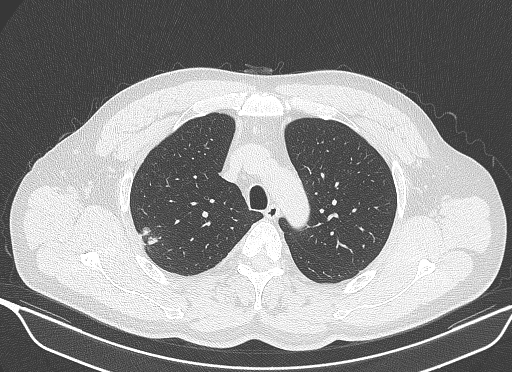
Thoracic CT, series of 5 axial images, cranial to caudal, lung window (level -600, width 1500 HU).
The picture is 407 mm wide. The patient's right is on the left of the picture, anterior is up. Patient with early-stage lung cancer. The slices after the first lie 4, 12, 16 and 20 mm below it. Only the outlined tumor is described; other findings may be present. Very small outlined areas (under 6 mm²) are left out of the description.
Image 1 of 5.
Nodule within the upper right lung, toward the back, about 17 by 12 mm in this plane.
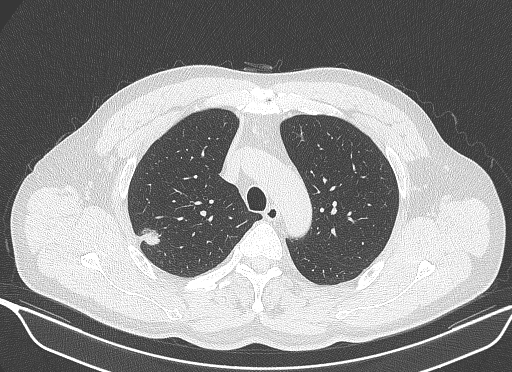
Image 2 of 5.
A nodule is seen in the upper right lung, surrounded by aerated lung, toward the back; it measures about 17 x 15 mm here.
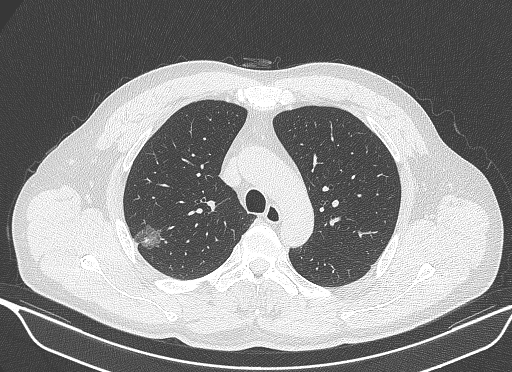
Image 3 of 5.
There is a nodule in the upper right lung, toward the back, measuring about 24 by 20 mm on this slice.
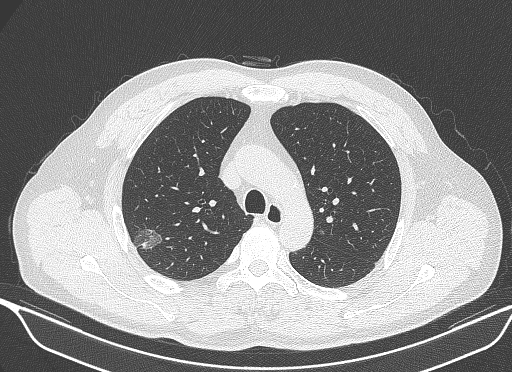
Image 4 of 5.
There is a nodule within the upper right lung, with aerated lung around it, posteriorly, measuring about 23 x 18 mm on this slice.
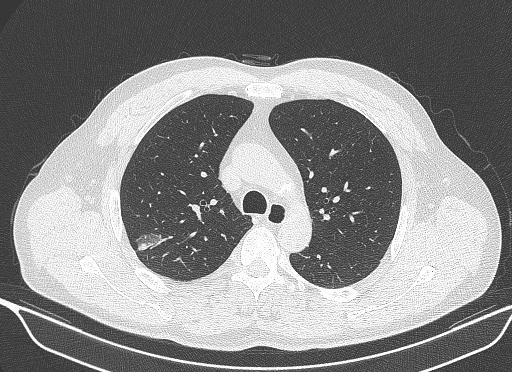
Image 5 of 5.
This slice shows a nodule within the right lung, with aerated lung around it, posteriorly, about 2.3 x 1.5 cm.
IMPRESSION: Nodule measuring 24 by 20 mm on its widest slice and 28 mm from top to bottom, volume about 5.6 mL. In keeping with the known early-stage lung cancer.